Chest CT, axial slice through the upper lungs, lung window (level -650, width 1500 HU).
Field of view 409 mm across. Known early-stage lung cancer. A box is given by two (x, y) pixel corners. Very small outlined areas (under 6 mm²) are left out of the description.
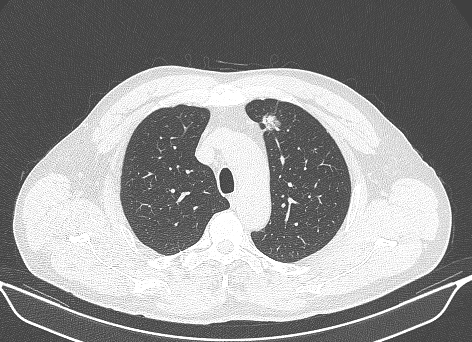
- Findings: Nodule in the upper left lung, anteriorly, about 20 by 16 mm in this plane.
- Position: (262, 114)-(280, 134).
- Impression: This is the known early-stage lung cancer.